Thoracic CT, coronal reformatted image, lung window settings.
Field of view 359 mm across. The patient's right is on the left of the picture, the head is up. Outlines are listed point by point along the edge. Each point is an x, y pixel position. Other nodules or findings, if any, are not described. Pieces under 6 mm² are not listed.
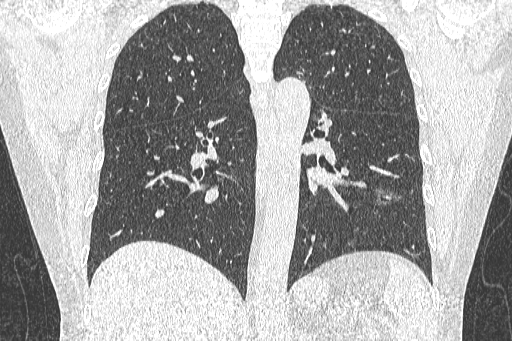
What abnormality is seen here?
A lesion is seen within the lower left lung, with aerated lung around it; it measures about 27 x 14 mm here. Concerning for primary lung cancer.
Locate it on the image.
Its outline runs through 383,193 403,194 403,197 399,202 394,199 392,206 385,209 382,207 380,213 372,214 373,208 377,210 379,204 376,200 374,203 370,203 370,200 374,199 375,194 380,194 381,197.